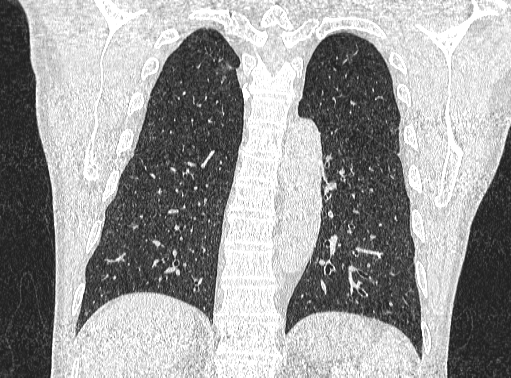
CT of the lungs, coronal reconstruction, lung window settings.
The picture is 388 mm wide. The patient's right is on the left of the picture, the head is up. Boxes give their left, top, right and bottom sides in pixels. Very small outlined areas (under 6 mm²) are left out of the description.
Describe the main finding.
There is a nodule within the upper right lung, with aerated lung around it, measuring about 5 x 4 mm on this plane. This plane passes near the tumor's edge.
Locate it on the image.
Location on the image: left=222, top=74, right=225, bottom=79.